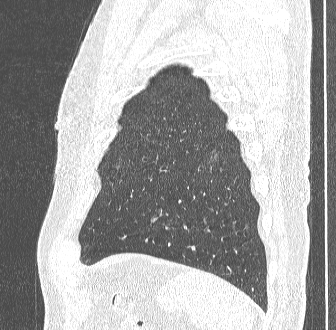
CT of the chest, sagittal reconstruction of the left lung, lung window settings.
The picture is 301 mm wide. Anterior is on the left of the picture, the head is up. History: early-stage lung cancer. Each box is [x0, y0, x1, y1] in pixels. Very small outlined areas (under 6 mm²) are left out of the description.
Findings: Nodule in the mid left lung, surrounded by aerated lung, about 14 by 11 mm in this plane. This plane passes near the tumor's edge. Position: [211, 149, 220, 161].